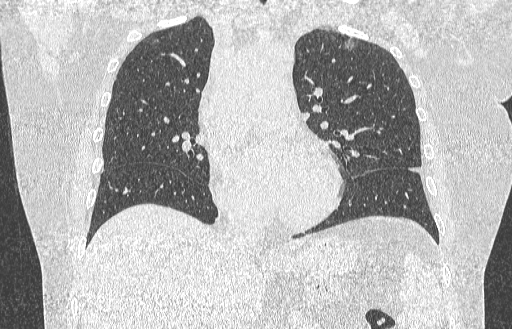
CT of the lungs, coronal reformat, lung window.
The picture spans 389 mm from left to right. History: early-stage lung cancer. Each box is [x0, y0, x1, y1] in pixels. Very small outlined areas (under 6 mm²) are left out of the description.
FINDINGS: A nodule is seen within the upper left lung; it measures about 1.3 x 1.0 cm here. Location on the image: [343, 37, 355, 52].
IMPRESSION: This is the known early-stage lung cancer.